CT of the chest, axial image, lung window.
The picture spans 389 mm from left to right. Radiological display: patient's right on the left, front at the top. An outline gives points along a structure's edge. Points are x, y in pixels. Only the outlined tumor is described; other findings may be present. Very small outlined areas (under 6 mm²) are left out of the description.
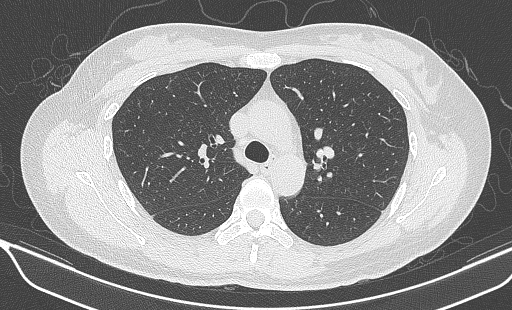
Description: A nodule is seen within the right lung, with aerated lung around it, toward the front; it measures about 10 x 7 mm here. Outline: 168,81 172,83 172,86 167,93 164,90 164,86.
IMPRESSION: Suspicious for primary lung cancer.